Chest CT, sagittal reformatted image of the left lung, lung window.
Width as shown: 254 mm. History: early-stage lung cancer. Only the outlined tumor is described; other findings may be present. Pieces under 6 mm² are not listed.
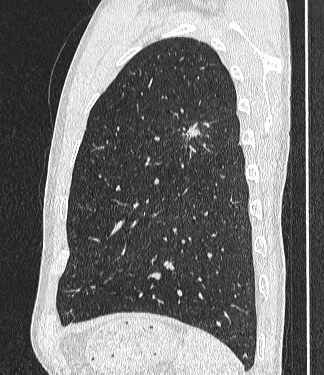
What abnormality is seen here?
Nodule in the left lung, surrounded by aerated lung, about 17 x 13 mm in this plane. In keeping with the known early-stage lung cancer.